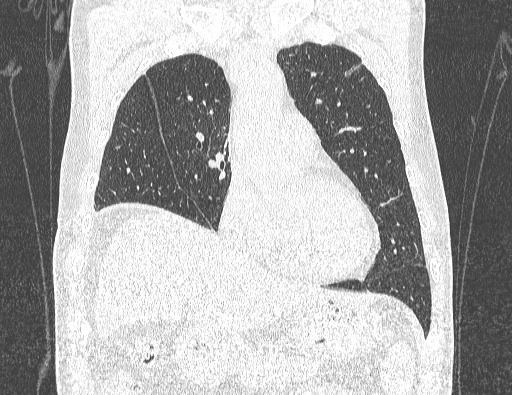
Chest CT, coronal reformatted image, lung window settings.
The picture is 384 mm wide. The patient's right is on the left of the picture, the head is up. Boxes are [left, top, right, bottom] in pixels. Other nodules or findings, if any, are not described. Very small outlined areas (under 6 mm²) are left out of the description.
Findings: Nodule within the upper left lung, with aerated lung around it, about 16 x 8 mm in this plane. Position: [342, 64, 360, 76].
Impression: Suspicious for primary lung cancer.